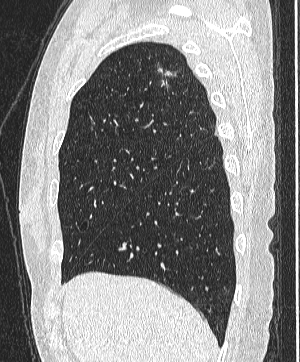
Thoracic CT, sagittal reconstruction of the right lung, lung window (level -500, width 1400 HU).
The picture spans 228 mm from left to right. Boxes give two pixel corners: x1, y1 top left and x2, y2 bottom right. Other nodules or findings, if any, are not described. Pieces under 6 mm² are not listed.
This plane shows a nodule in the upper right lung, surrounded by aerated lung, about 27 by 23 mm. Position: x1=155 y1=59 x2=180 y2=92. Concerning for primary lung cancer.